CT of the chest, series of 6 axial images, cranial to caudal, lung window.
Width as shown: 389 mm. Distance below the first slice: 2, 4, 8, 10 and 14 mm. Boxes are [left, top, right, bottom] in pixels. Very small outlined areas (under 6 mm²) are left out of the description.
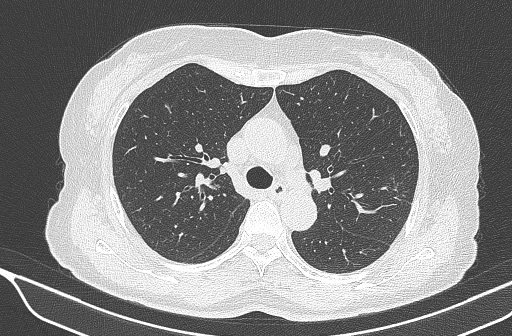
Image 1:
A nodule is seen in the left lung, surrounded by aerated lung; it measures about 1.2 x 1.1 cm here. This slice lies near the upper end of the tumor. Location on the image: [387, 178, 399, 191].
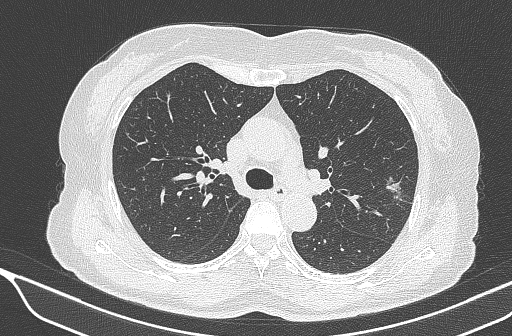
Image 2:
The nodule measures about 17 by 12 mm here.
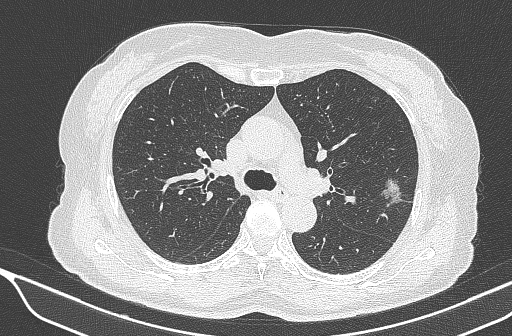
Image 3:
The nodule measures about 19 by 15 mm here.
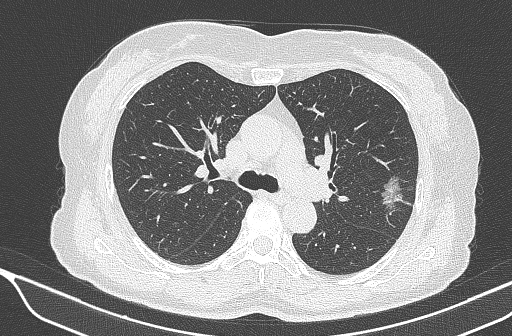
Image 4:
The nodule measures about 22 x 17 mm here.
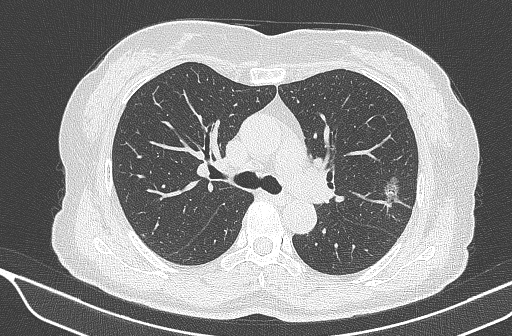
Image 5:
The nodule measures about 2.2 x 1.6 cm here.
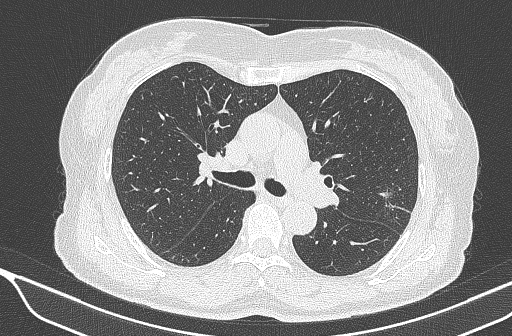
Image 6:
Nodule within the mid left lung, with aerated lung around it, about 8 by 7 mm in this plane. The tumor is larger on the slices above. It lies within [385, 188, 393, 197].
Impression: The nodule measures 22 by 17 mm at its widest and spans 16 mm craniocaudally. Suspicious for primary lung cancer.